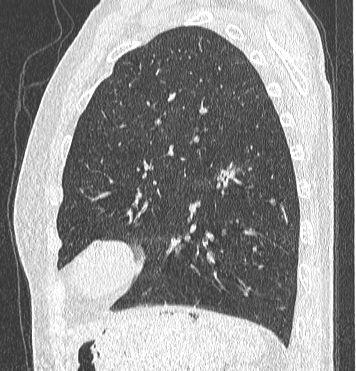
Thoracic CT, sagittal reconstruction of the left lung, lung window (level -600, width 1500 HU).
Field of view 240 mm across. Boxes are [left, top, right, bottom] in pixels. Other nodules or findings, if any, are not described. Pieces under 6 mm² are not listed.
FINDINGS: There is a solid nodule within the mid left lung, with aerated lung around it, toward the back, measuring about 17 x 16 mm on this plane. Location on the image: [217, 165, 237, 187].
Impression: Concerning for primary lung cancer.